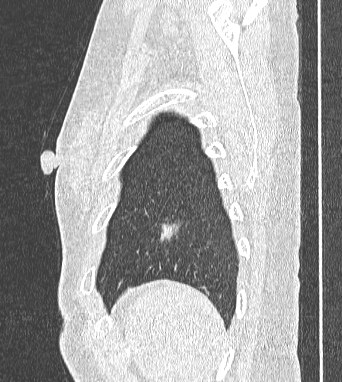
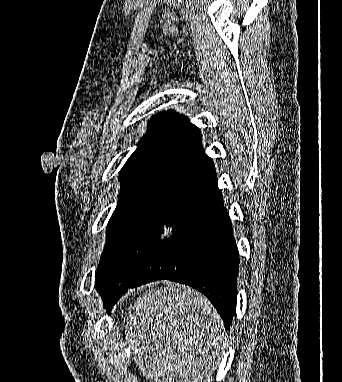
CT of the lungs, sagittal reformatted image of the left lung, lung window, then mediastinal window.
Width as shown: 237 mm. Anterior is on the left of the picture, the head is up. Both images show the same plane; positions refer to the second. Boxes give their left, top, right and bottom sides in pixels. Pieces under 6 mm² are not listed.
There is a nodule in the lower left lung, surrounded by aerated lung, measuring about 20 by 14 mm on this plane. It lies within left=160, top=219, right=180, bottom=241. Primary lung cancer should be considered.